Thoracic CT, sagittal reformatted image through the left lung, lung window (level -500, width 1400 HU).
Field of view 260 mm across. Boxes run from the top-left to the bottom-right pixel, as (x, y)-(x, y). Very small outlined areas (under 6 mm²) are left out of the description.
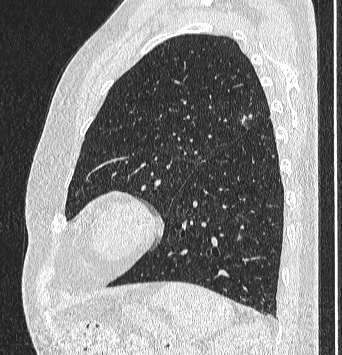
Description: Nodule within the left lung, with aerated lung around it, toward the back, about 10 by 6 mm in this plane. Location on the image: (241, 113)-(253, 120).
Summary: Concerning for primary lung cancer.